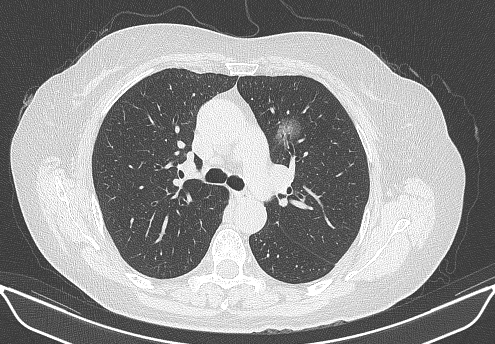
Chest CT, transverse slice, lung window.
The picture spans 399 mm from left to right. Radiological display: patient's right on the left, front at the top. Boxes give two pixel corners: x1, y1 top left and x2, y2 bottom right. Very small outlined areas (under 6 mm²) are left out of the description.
There is a ground-glass nodule within the mid left lung, with aerated lung around it, anteriorly, measuring about 25 x 20 mm on this slice. Its bounding box is x1=274 y1=118 x2=302 y2=146. Concerning for primary lung cancer.